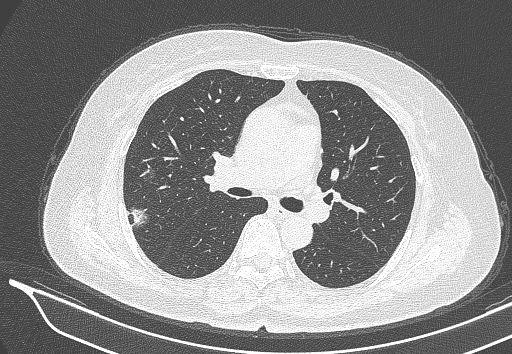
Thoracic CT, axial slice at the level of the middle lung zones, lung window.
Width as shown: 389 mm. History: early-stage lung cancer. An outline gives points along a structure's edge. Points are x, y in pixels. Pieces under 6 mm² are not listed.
FINDINGS: There is a nodule within the mid right lung, measuring about 1.9 x 1.4 cm on this slice. Outline: 135,206 143,209 149,215 148,222 143,226 140,224 136,226 132,218 133,214 128,211 130,207.
Summary: In keeping with the known early-stage lung cancer.